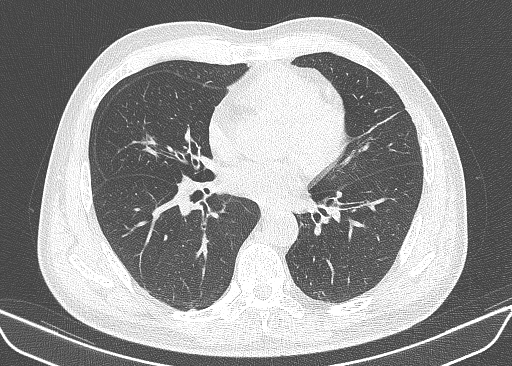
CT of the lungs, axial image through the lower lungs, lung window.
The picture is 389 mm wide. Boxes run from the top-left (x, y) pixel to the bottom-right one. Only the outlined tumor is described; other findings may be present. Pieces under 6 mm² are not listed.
Description: There is a nodule in the lower right lung, surrounded by aerated lung, measuring about 1.7 x 1.4 cm on this slice. Location on the image: (140, 135) to (155, 154).
Impression: Concerning for primary lung cancer.